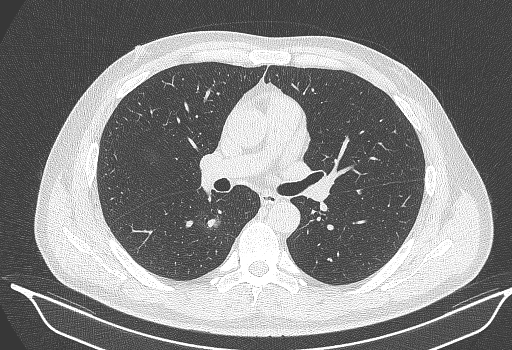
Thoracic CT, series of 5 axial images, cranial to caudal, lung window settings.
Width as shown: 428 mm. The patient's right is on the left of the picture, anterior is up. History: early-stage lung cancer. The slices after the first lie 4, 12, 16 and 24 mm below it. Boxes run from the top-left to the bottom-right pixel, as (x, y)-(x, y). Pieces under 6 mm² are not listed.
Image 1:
This slice shows a nodule within the mid right lung, posteriorly, about 15 x 14 mm. The tumor is larger on the slices below. Its bounding box is (206, 214)-(220, 228).
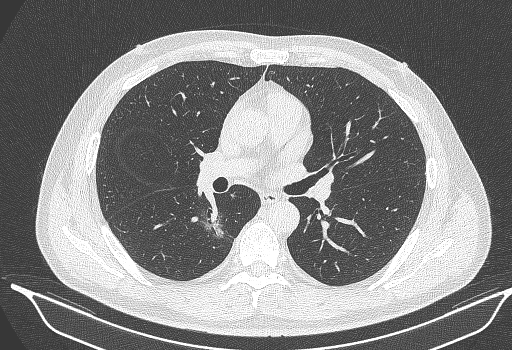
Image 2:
At this level it is about 3.0 x 1.9 cm.
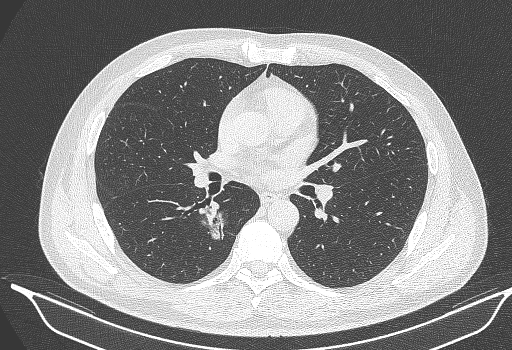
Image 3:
The nodule measures about 2.8 x 2.4 cm here.
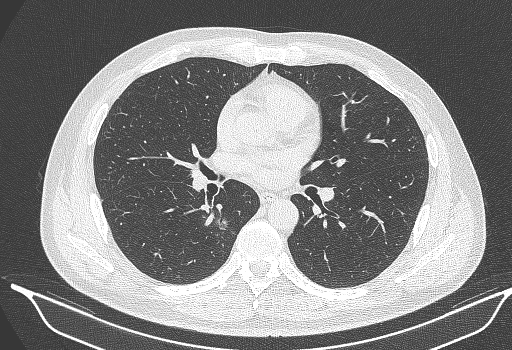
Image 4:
It measures about 2.0 x 1.6 cm on this slice.
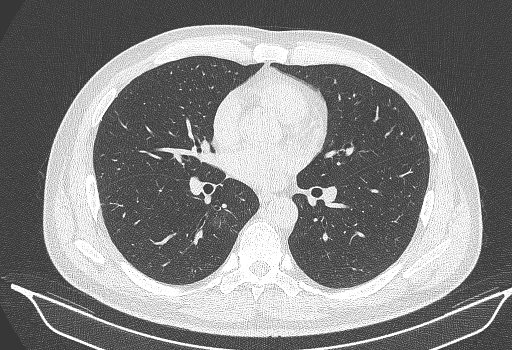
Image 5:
The nodule measures about 9 by 7 mm here. The tumor is larger on the slices above. It lies within (218, 219)-(227, 225).
IMPRESSION: Nodule measuring 28 x 24 mm on its widest slice and 29 mm from top to bottom, volume about 6.2 mL. This is the known early-stage lung cancer.